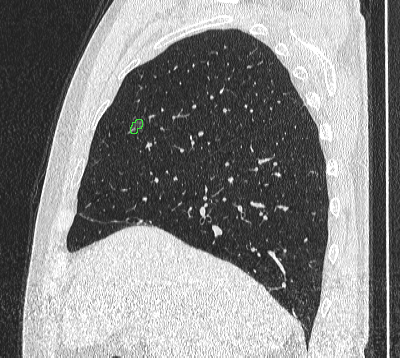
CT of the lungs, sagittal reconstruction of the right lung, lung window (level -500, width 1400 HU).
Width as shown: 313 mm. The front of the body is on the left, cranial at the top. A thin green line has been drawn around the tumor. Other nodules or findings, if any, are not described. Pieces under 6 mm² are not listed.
- Findings: There is a nodule in the mid right lung, surrounded by aerated lung, anteriorly, measuring about 12 x 7 mm on this plane. Only the margin of the tumor lies in this plane.